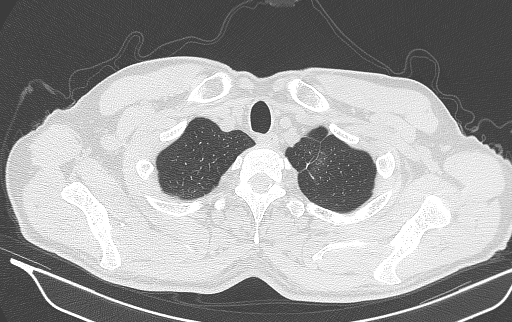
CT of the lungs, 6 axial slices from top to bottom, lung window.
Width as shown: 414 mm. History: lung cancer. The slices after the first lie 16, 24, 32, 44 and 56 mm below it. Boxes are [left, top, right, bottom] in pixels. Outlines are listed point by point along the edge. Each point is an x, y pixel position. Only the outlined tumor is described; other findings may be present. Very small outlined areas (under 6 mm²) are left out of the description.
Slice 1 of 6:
This slice shows a lesion in the upper left lung, surrounded by aerated lung, about 16 by 10 mm. The tumor is larger on the slices below. Its outline runs through 313,147 315,147 317,150 317,152 314,156 317,161 314,165 311,166 307,163 306,160 309,156 314,154 315,150.
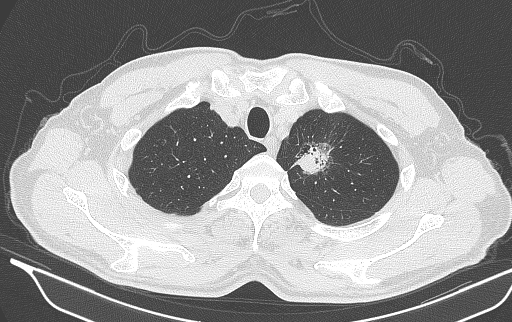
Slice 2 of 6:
This slice shows a mass in the upper left lung, about 35 x 28 mm. Position: [292, 141, 332, 174].
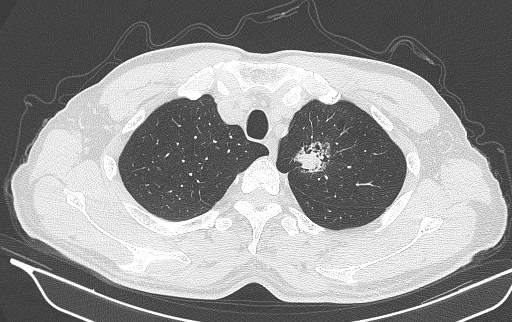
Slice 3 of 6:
It measures about 33 x 26 mm on this slice. Location on the image: [296, 142, 333, 170].
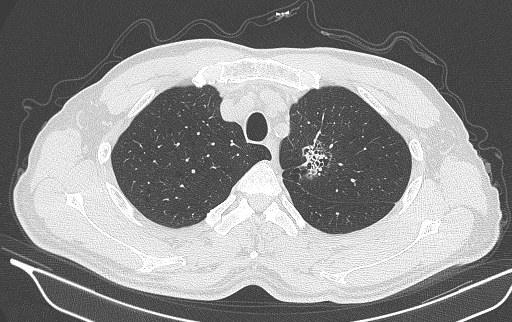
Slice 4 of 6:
There is a mass in the upper left lung, surrounded by aerated lung, measuring about 32 x 26 mm on this slice. Position: [300, 141, 330, 179].
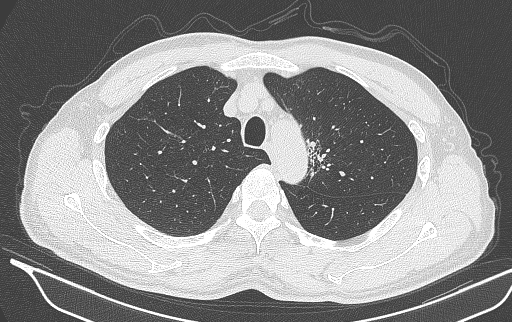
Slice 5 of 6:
This slice shows a mass within the upper left lung, about 30 x 16 mm. Location on the image: [306, 140, 325, 175].
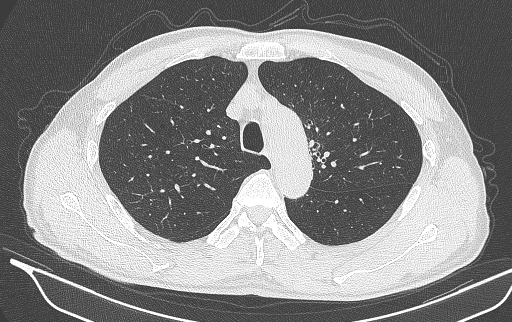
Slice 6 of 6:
The lesion measures about 13 by 10 mm here. This slice lies near the lower end of the tumor. Position: [312, 143, 322, 158].
Conclusion: Mass measuring 35 by 28 mm on its widest slice and 64 mm from top to bottom, volume about 25 mL. This is the known lung cancer.